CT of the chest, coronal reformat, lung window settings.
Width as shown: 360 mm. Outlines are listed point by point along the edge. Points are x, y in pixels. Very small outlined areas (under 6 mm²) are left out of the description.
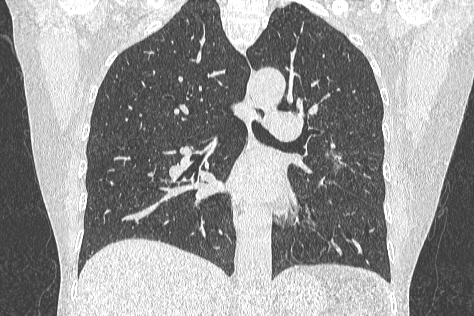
{"findings": "There is a nodule within the mid left lung, with aerated lung around it, measuring about 21 x 16 mm on this plane.", "position": "(329, 150) (341, 151) (342, 157) (345, 161) (347, 161) (346, 169) (342, 170) (341, 173) (336, 173) (334, 167) (330, 165) (330, 161) (326, 157) (326, 153).", "impression": "Concerning for primary lung cancer."}